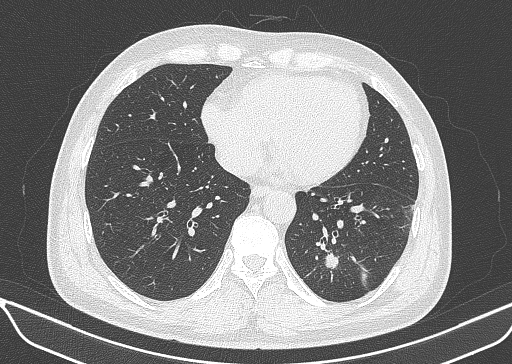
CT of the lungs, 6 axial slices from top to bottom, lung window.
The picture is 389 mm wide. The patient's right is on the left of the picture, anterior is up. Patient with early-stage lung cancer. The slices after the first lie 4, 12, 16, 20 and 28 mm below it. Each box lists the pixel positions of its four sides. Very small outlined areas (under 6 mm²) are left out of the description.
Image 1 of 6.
Nodule in the lower left lung, surrounded by aerated lung, posteriorly, about 14 by 12 mm in this plane. This slice lies near the upper end of the tumor. Position: left=325, top=254, right=338, bottom=269.
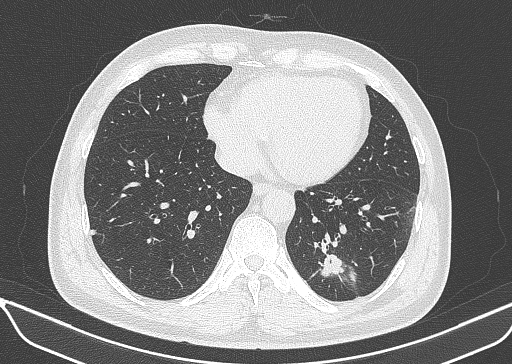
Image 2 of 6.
The nodule measures about 20 x 20 mm here. Location on the image: left=321, top=253, right=344, bottom=276.
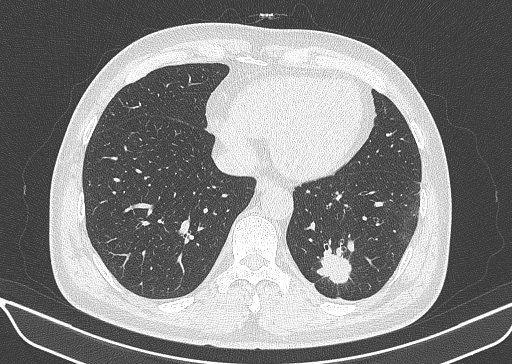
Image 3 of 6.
At this level it is about 27 x 27 mm. Position: left=317, top=252, right=351, bottom=285.
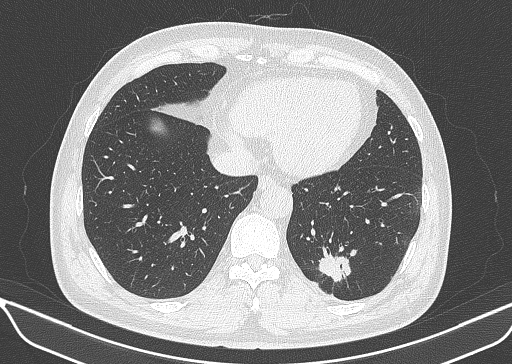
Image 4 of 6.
At this level it is about 27 x 24 mm. Position: left=317, top=254, right=350, bottom=283.
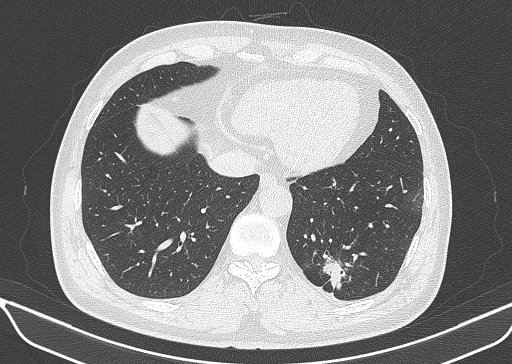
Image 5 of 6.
It measures about 2.5 x 2.1 cm on this slice. Position: left=320, top=260, right=348, bottom=288.
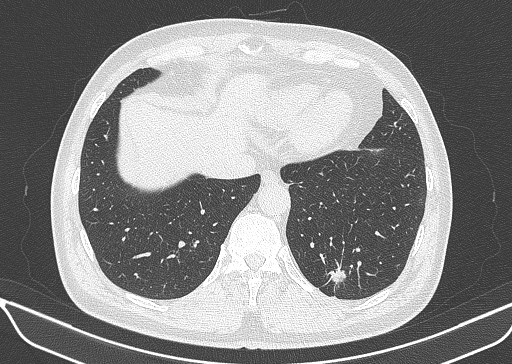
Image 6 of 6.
The nodule measures about 1.4 x 1.2 cm here. This slice lies near the lower end of the tumor. Its bounding box is left=329, top=267, right=346, bottom=282.
Conclusion: Solid nodule measuring 27 x 27 mm on its widest slice and 31 mm from top to bottom, volume about 8.8 mL. In keeping with the known early-stage lung cancer.